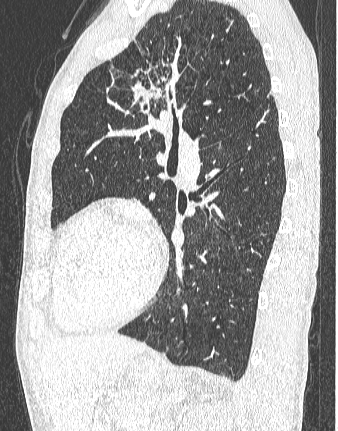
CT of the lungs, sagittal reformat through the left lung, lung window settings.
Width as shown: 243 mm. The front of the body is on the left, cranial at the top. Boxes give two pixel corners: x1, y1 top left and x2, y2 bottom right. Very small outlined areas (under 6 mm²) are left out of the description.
Description: The outlined tumor is cut in two separate parts on this plane. The tumor lies in the upper left lung, surrounded by aerated lung. Part 1 measures about 48 x 38 mm. Part 2 measures about 3 by 3 mm. Part 1. Position: x1=130 y1=53 x2=178 y2=112. Part 2. Position: x1=156 y1=57 x2=158 y2=60.
Conclusion: Suspicious for primary lung cancer.